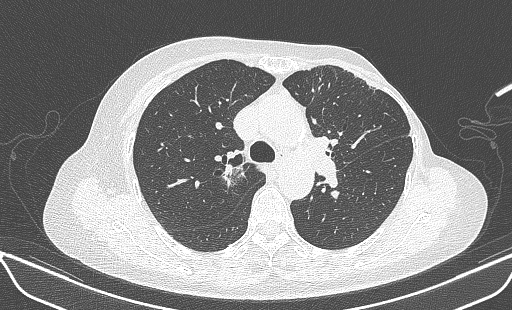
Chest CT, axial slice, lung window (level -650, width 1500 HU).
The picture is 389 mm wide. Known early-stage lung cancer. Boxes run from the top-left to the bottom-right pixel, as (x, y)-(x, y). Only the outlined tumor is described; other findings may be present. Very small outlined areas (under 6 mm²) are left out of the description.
FINDINGS: This slice shows a lesion in the right lung, about 24 by 19 mm. Position: (214, 162)-(245, 186).
Impression: This is the known early-stage lung cancer.